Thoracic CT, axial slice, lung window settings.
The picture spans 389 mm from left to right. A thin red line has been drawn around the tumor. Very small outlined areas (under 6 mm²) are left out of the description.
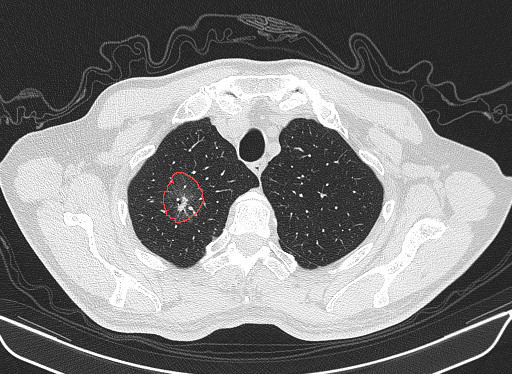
This slice shows a mass in the upper right lung, surrounded by aerated lung, about 38 by 30 mm. Suspicious for primary lung cancer.